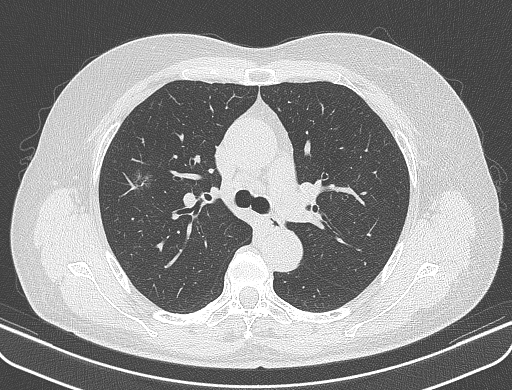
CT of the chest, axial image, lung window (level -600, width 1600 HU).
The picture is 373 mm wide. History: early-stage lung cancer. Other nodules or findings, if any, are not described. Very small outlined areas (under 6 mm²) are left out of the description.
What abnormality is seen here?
Pure ground-glass nodule within the right lung, with aerated lung around it, about 19 x 17 mm in this plane. This is the known early-stage lung cancer.